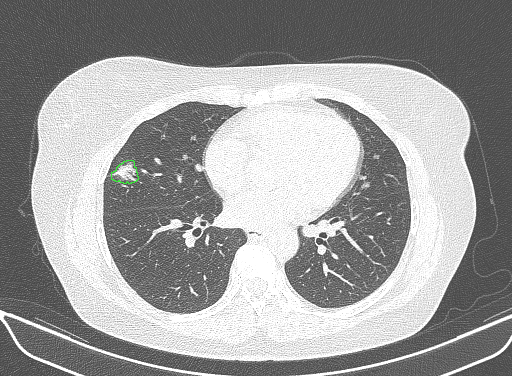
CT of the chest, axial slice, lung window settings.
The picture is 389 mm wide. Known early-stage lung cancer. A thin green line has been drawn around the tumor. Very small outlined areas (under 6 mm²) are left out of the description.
{"findings": "There is a nodule within the right lung, with aerated lung around it, measuring about 2.1 x 1.7 cm on this slice.", "impression": "In keeping with the known early-stage lung cancer."}